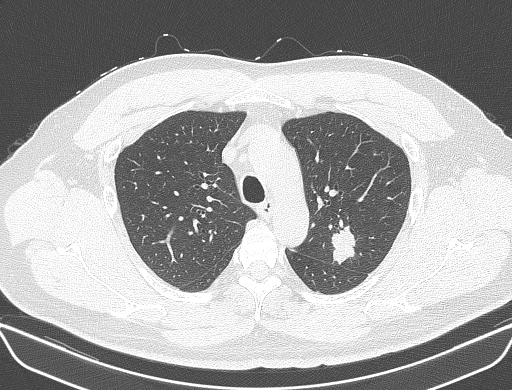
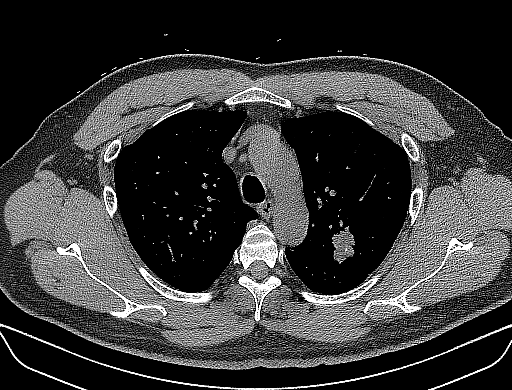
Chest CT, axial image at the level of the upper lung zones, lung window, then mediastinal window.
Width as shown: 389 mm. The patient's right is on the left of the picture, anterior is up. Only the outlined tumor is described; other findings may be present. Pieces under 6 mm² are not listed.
On this image: There is a solid mass within the upper left lung, with aerated lung around it, posteriorly, measuring about 30 by 21 mm on this slice. It has a median CT number of about 20 HU.
Impression: Suspicious for primary lung cancer.